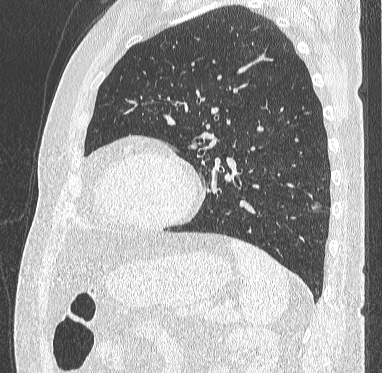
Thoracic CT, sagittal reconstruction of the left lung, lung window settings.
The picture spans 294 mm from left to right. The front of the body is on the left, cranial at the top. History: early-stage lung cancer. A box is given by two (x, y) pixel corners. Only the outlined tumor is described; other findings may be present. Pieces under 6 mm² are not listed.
Findings: This plane shows a nodule in the lower left lung, surrounded by aerated lung, toward the back, about 1.4 x 1.1 cm. Location on the image: (308, 201)-(323, 212).
IMPRESSION: This is the known early-stage lung cancer.